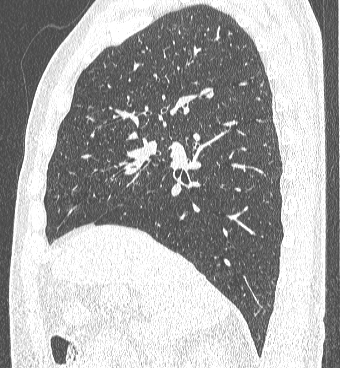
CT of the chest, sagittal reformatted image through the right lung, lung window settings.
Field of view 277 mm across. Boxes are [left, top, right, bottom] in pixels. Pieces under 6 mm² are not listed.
Description: Nodule in the upper right lung, surrounded by aerated lung, about 8 by 8 mm in this plane. Position: [172, 23, 180, 31].
IMPRESSION: Suspicious for primary lung cancer.